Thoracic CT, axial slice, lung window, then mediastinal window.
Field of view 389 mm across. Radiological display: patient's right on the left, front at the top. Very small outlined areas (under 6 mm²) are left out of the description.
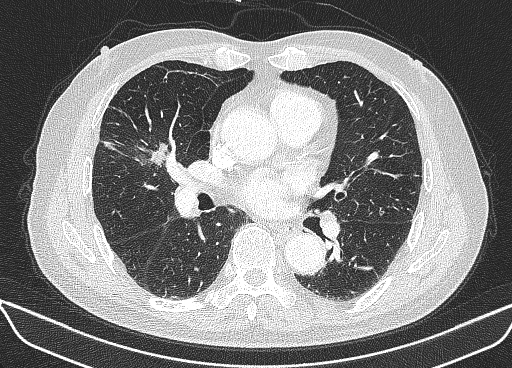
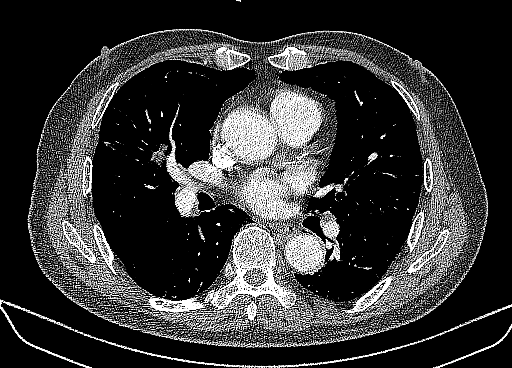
On this image: Mass within the right lung, about 34 x 24 mm in this plane.
Summary: Suspicious for primary lung cancer.